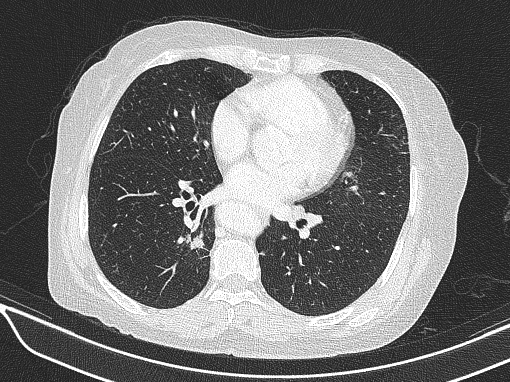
Thoracic CT, transverse slice, lung window.
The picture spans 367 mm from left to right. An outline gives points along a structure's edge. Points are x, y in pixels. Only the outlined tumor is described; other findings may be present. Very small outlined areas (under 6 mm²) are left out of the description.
Description: Nodule within the mid right lung, toward the back, about 27 by 22 mm in this plane. Its outline runs through 193,231 196,231 197,235 199,233 202,233 201,239 204,242 206,252 209,254 208,258 185,257 184,253 187,251 184,244 183,243 180,245 176,244 176,241 180,236 192,235.
Conclusion: Suspicious for primary lung cancer.